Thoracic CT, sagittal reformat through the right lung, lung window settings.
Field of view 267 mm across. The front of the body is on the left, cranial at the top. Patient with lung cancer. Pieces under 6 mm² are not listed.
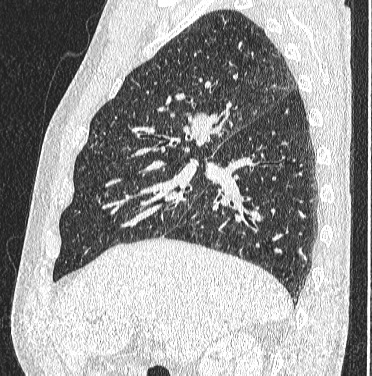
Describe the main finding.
This plane shows a mass within the mid right lung, with aerated lung around it, about 30 x 24 mm. This is the known lung cancer.